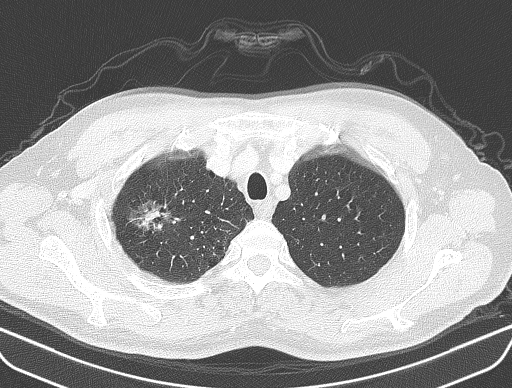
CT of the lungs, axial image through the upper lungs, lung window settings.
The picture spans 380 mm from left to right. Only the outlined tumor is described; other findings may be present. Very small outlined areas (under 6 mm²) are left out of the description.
On this image: There is a mass in the upper right lung, surrounded by aerated lung, measuring about 34 x 26 mm on this slice.
IMPRESSION: Primary lung cancer should be considered.